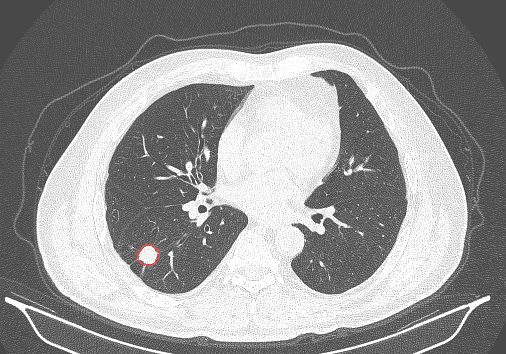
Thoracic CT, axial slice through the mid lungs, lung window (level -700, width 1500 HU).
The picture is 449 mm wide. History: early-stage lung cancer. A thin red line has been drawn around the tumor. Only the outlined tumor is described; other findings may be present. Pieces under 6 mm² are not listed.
Solid nodule in the mid right lung, surrounded by aerated lung, toward the back, about 19 x 18 mm in this plane. In keeping with the known early-stage lung cancer.